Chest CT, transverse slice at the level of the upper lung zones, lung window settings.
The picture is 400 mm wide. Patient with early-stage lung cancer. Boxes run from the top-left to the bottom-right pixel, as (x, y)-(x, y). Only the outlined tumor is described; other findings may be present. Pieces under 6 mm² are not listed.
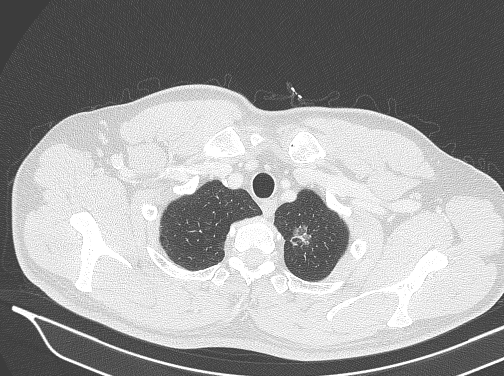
Lesion within the upper left lung, about 21 x 18 mm in this plane. It lies within (287, 225)-(312, 247). In keeping with the known early-stage lung cancer.